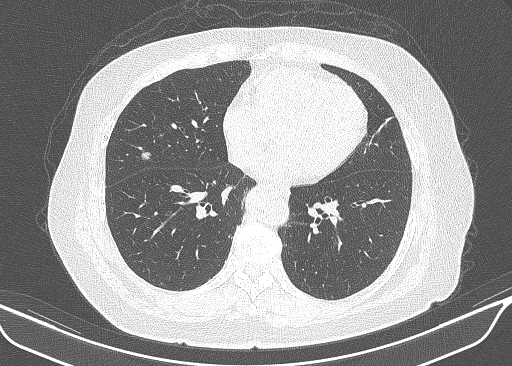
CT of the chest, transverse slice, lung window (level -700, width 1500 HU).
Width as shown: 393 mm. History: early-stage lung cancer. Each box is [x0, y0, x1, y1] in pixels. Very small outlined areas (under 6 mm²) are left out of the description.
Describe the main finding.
There is a nodule in the right lung, surrounded by aerated lung, measuring about 9 x 7 mm on this slice. In keeping with the known early-stage lung cancer.
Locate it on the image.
Position: [141, 150, 150, 160].